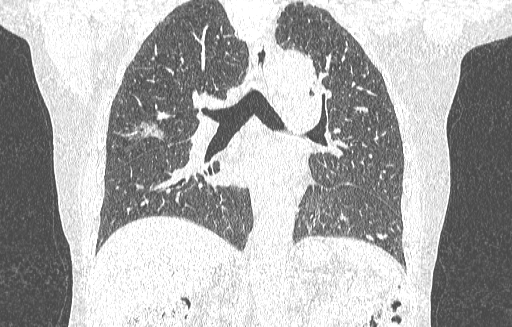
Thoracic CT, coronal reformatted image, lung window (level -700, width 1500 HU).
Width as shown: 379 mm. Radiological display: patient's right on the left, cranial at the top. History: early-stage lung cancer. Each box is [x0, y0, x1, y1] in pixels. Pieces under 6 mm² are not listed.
FINDINGS: There is a nodule in the mid right lung, surrounded by aerated lung, measuring about 26 by 15 mm on this plane. Location on the image: [131, 122, 165, 139].
Impression: In keeping with the known early-stage lung cancer.